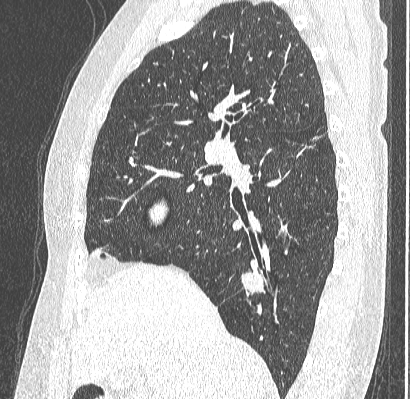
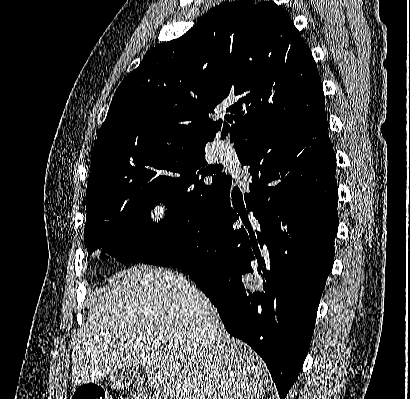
CT of the chest, sagittal reformat through the right lung, lung window, then mediastinal window.
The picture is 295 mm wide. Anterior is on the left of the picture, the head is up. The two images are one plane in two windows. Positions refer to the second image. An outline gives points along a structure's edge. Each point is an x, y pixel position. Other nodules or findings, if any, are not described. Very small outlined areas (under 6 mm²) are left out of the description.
Description: There is a lesion in the lower right lung, surrounded by aerated lung, measuring about 21 by 18 mm on this plane. It has a median CT number of about 55 HU. Its outline runs through (253, 269) (257, 270) (259, 274) (264, 275) (263, 284) (265, 288) (262, 291) (260, 290) (252, 291) (251, 293) (249, 293) (242, 287) (241, 274) (244, 273) (246, 270).
Impression: Concerning for primary lung cancer.